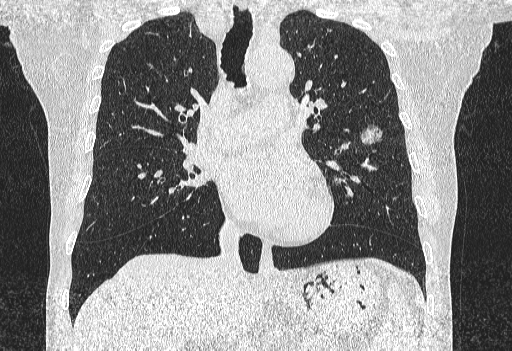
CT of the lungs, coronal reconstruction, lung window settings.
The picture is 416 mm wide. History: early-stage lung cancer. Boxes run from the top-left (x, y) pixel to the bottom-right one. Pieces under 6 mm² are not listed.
This plane shows a solid nodule within the mid left lung, with aerated lung around it, about 22 by 17 mm. Its bounding box is (360, 123) to (384, 144). This is the known early-stage lung cancer.